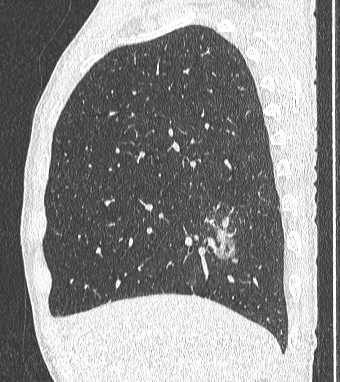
CT of the chest, sagittal reformatted image through the right lung, lung window settings.
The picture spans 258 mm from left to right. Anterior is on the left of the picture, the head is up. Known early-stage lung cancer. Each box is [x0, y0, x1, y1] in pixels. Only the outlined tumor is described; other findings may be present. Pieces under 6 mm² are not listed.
- Findings: Mass in the lower right lung, surrounded by aerated lung, toward the back, about 32 by 24 mm in this plane.
- Position: [207, 220, 237, 261].
- Impression: In keeping with the known early-stage lung cancer.